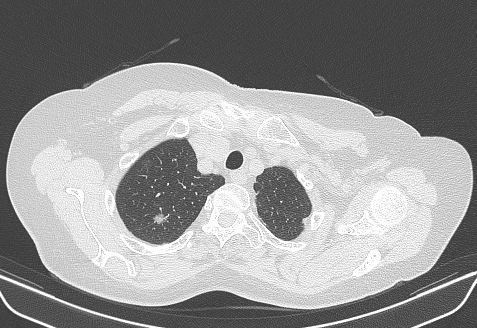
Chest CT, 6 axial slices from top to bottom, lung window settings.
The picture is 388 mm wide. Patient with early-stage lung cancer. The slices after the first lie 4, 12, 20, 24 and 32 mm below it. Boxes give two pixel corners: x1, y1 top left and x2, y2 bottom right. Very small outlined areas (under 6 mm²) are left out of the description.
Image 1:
This slice shows a lesion in the upper right lung, surrounded by aerated lung, toward the back, about 13 by 11 mm. The tumor is larger on the slices below. It lies within x1=154 y1=213 x2=168 y2=223.
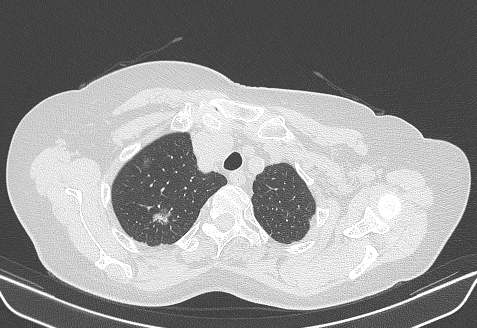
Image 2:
The lesion measures about 1.8 x 1.6 cm here.
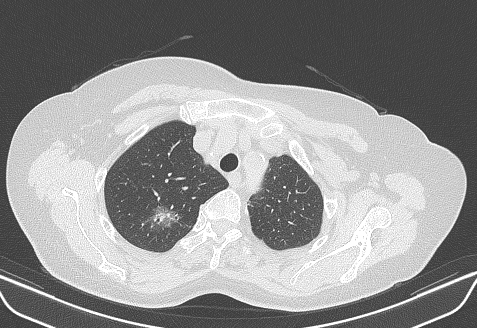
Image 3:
At this level it is about 29 x 23 mm.
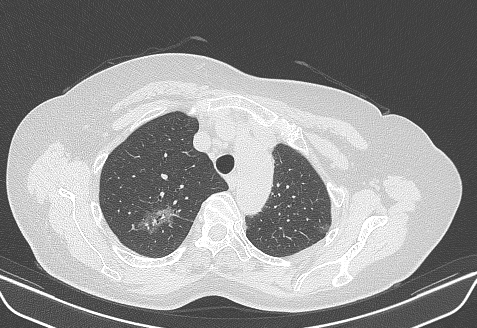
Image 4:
At this level it is about 35 x 20 mm.
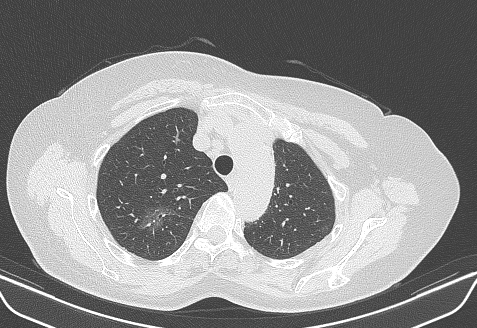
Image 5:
The lesion measures about 26 by 18 mm here.
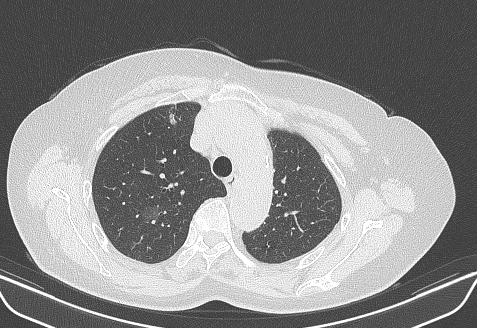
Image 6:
It measures about 14 by 9 mm on this slice. The tumor is larger on the slices above. Position: x1=144 y1=211 x2=160 y2=219.
Impression: Mass measuring 3.5 x 2.0 cm on its widest slice and 41 mm from top to bottom, volume about 9.6 mL. This is the known early-stage lung cancer.